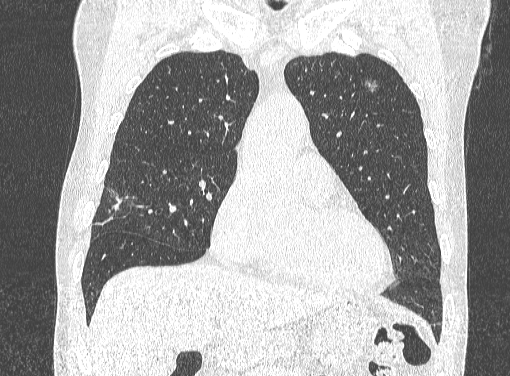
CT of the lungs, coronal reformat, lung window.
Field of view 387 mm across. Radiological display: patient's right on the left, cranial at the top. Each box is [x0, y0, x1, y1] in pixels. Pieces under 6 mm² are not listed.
A nodule is seen within the right lung, with aerated lung around it; it measures about 11 by 8 mm here. Position: [112, 199, 121, 212]. Concerning for primary lung cancer.